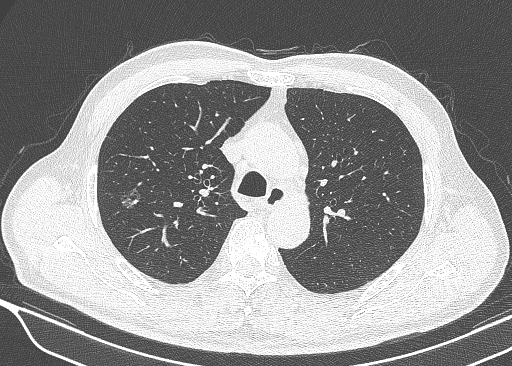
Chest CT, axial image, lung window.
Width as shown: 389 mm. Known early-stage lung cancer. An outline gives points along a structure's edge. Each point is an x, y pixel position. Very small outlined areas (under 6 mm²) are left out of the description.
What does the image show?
There is a nodule within the upper right lung, with aerated lung around it, measuring about 16 x 15 mm on this slice. This is the known early-stage lung cancer.
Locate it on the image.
Its edge follows (131, 188) (135, 189) (139, 193) (140, 198) (138, 203) (135, 206) (126, 207) (124, 206) (120, 198) (124, 194) (125, 191) (130, 192) (132, 190).